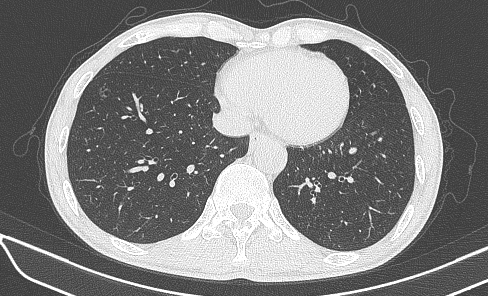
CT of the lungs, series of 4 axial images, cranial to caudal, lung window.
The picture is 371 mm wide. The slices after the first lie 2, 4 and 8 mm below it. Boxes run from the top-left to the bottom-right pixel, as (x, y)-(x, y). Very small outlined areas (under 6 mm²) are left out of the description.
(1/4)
This slice shows a nodule in the lower right lung, surrounded by aerated lung, toward the front, about 11 x 7 mm. Its bounding box is (99, 85)-(108, 97).
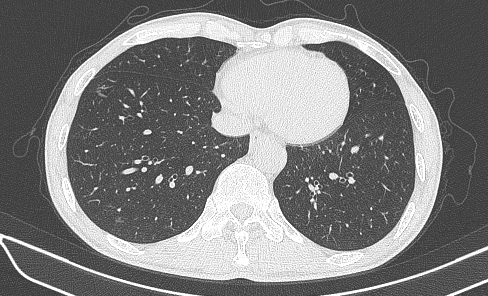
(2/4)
The nodule measures about 13 x 11 mm here. Position: (96, 85)-(110, 97).
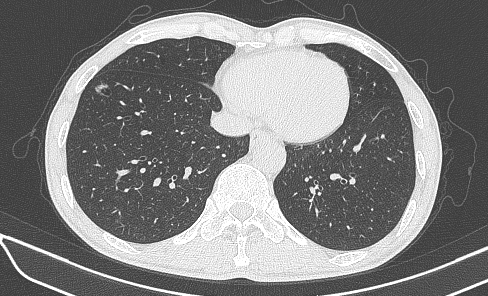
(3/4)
It measures about 1.4 x 1.2 cm on this slice. Position: (95, 83)-(111, 98).
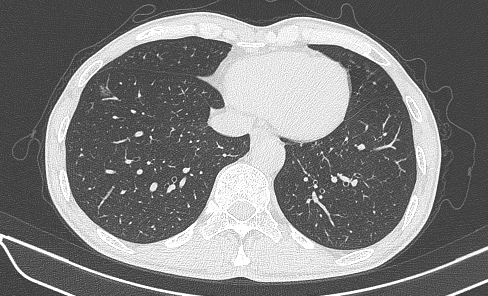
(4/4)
It measures about 12 by 8 mm on this slice. Position: (98, 85)-(110, 97).
IMPRESSION: Nodule measuring 1.4 x 1.2 cm on its widest slice and 11 mm from top to bottom, volume about 0.86 mL. Suspicious for primary lung cancer.